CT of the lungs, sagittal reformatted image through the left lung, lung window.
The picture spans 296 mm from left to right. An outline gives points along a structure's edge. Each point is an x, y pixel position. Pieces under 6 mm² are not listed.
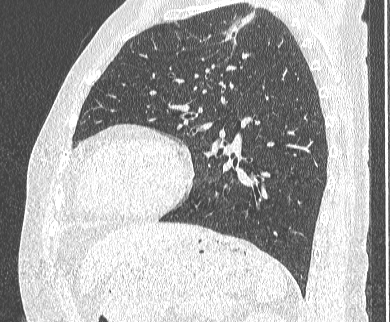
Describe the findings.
This plane shows a lesion in the upper left lung, surrounded by aerated lung, about 24 by 16 mm. Suspicious for primary lung cancer.
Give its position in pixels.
Outline: 230,18 236,18 239,22 238,32 235,36 237,39 237,44 236,45 222,45 221,42 223,40 223,37 221,36 221,30 226,27 229,23.